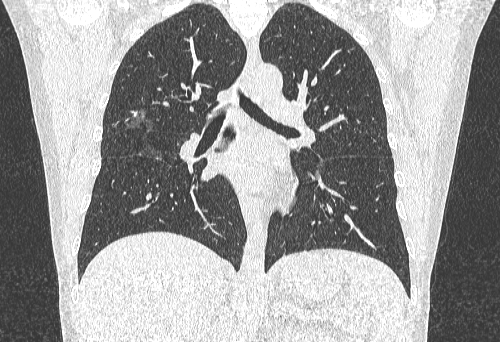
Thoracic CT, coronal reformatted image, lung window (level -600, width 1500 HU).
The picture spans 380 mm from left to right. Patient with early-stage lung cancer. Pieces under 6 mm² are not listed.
{"findings": "A nodule is seen within the mid right lung, with aerated lung around it; it measures about 20 by 19 mm here.", "impression": "This is the known early-stage lung cancer."}